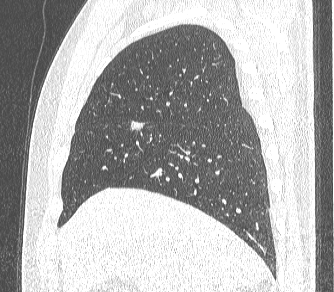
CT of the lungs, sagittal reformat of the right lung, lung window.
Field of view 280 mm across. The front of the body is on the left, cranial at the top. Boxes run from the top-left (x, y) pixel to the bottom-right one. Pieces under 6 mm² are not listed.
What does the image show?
A solid nodule is seen within the mid right lung, with aerated lung around it; it measures about 1.2 x 1.2 cm here. Suspicious for primary lung cancer.
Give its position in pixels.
Position: (131, 119) to (144, 131).